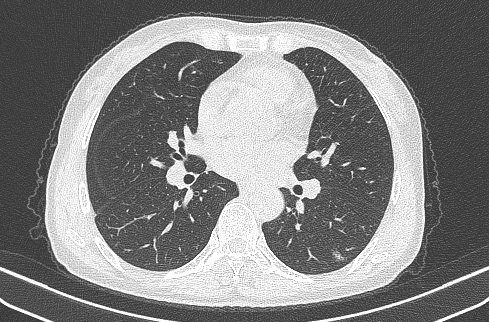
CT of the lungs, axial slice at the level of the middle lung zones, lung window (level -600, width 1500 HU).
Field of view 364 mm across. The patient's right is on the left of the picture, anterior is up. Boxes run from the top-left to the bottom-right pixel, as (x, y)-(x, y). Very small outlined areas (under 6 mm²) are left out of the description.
FINDINGS: Nodule in the mid left lung, surrounded by aerated lung, toward the back, about 12 x 9 mm in this plane. Its bounding box is (332, 248)-(343, 262).
Summary: Concerning for primary lung cancer.